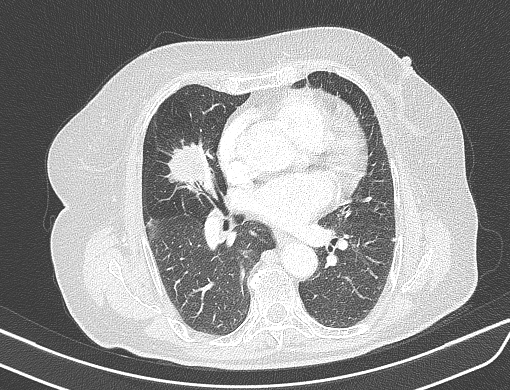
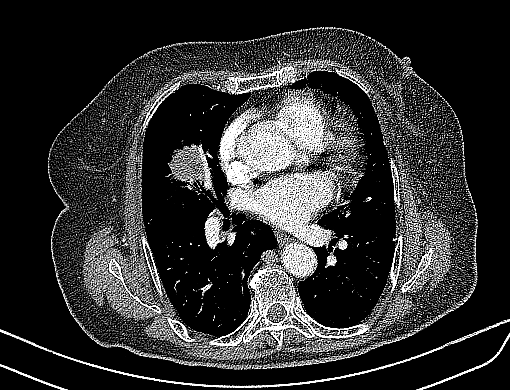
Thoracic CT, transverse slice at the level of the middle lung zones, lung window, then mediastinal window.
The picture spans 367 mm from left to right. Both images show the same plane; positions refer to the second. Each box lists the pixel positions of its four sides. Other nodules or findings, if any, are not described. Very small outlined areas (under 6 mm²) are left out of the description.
- Findings: The outlined tumor is cut in two separate parts on this slice. The tumor lies in the mid right lung, surrounded by aerated lung. Part 1 measures about 43 x 36 mm. Part 2 measures about 6 by 2 mm.
- Appearance: The largest has a median attenuation of about 40 HU.
- Position: Part 1. It lies within left=166, top=144, right=214, bottom=193. Part 2. It lies within left=198, top=187, right=201, bottom=193.
- Impression: Primary lung cancer should be considered.